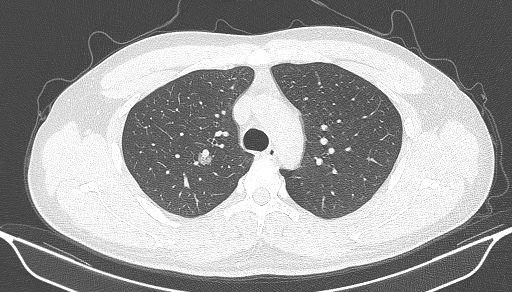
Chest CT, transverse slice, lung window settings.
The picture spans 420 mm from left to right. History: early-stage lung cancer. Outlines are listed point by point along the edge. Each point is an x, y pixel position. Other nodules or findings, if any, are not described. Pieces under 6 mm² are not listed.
There is a nodule within the right lung, with aerated lung around it, measuring about 14 x 13 mm on this slice. Outline: (201, 152) (211, 155) (212, 160) (209, 165) (206, 166) (198, 163) (197, 158) (199, 153). In keeping with the known early-stage lung cancer.